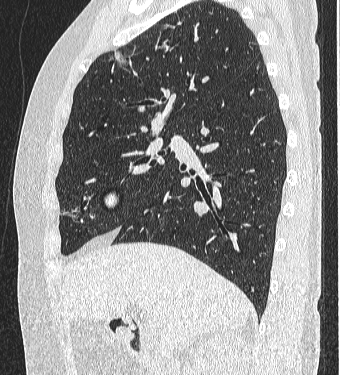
CT of the lungs, sagittal reformat through the right lung, lung window settings.
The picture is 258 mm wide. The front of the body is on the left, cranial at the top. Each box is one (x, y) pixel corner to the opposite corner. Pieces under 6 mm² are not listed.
{"findings": "Nodule within the upper right lung, anteriorly, about 2.3 x 1.6 cm in this plane.", "position": "Its bounding box is (105, 49) to (133, 67).", "impression": "Suspicious for primary lung cancer."}